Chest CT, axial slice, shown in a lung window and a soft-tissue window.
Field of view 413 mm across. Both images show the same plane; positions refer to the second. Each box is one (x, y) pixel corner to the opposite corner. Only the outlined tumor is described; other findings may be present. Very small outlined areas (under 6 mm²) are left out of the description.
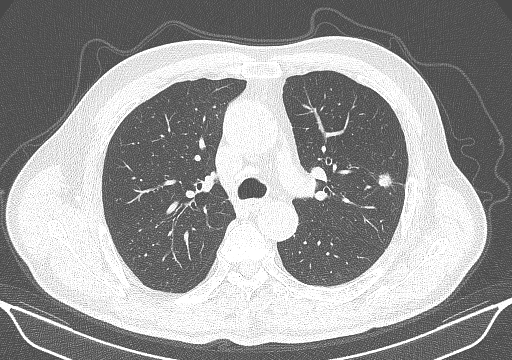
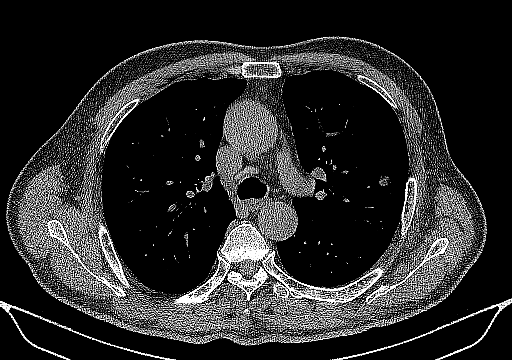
Description: A solid nodule is seen in the left lung, surrounded by aerated lung; it measures about 14 by 13 mm here. Location on the image: (378, 173) to (392, 187).
Impression: Suspicious for primary lung cancer.